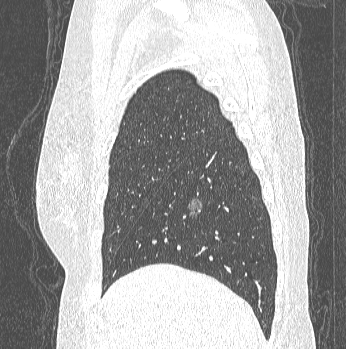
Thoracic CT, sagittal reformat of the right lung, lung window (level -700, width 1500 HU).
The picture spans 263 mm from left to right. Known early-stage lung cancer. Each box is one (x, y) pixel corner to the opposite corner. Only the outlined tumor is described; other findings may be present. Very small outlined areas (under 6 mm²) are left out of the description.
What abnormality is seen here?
There is a nodule within the lower right lung, with aerated lung around it, measuring about 17 x 14 mm on this plane. In keeping with the known early-stage lung cancer.
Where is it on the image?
Its bounding box is (187, 199) to (202, 219).